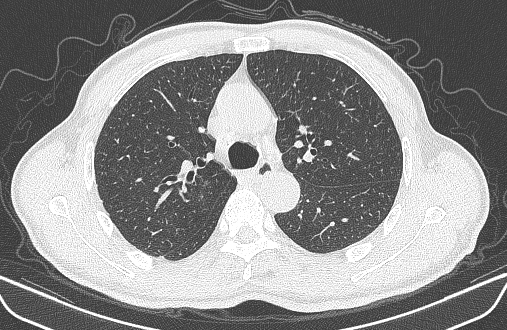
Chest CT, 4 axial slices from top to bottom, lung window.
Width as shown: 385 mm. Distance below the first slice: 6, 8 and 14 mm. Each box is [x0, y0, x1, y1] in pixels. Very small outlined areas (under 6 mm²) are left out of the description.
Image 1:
Nodule in the right lung, about 18 by 8 mm in this plane.
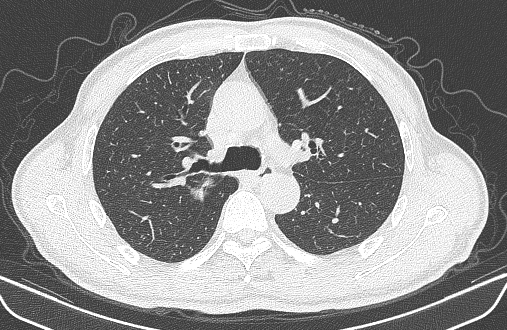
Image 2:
At this level it is about 21 by 14 mm.
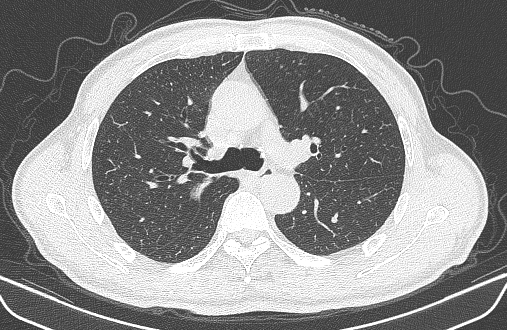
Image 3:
It measures about 24 by 13 mm on this slice.
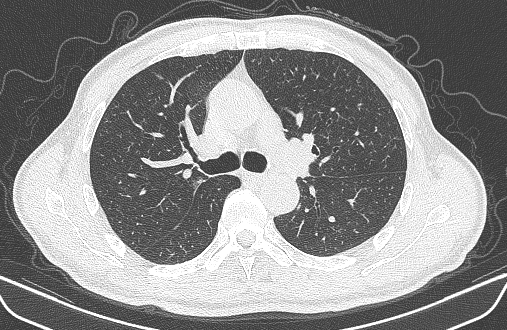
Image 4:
This slice shows a nodule in the mid right lung, surrounded by aerated lung, about 14 by 7 mm. The tumor is larger on the slices above. Location on the image: [191, 180, 202, 194].
Summary: The nodule measures 2.4 x 1.3 cm at its widest and spans 18 mm craniocaudally. Concerning for primary lung cancer.